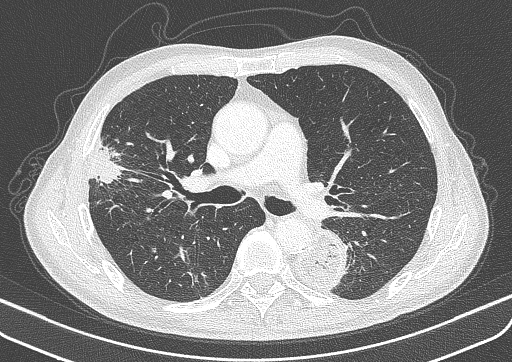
Thoracic CT, transverse slice at the level of the middle lung zones, lung window settings.
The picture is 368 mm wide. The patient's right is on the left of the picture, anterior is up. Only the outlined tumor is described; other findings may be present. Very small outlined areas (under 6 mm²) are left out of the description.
A lesion is seen within the mid right lung; it measures about 29 by 22 mm here. Concerning for primary lung cancer.